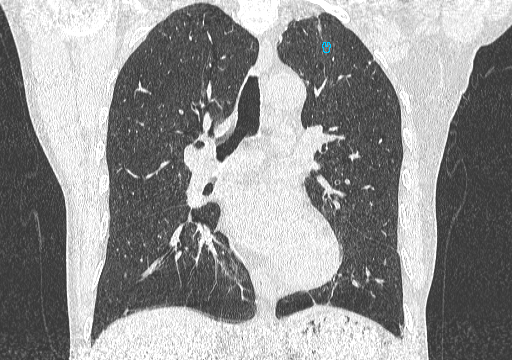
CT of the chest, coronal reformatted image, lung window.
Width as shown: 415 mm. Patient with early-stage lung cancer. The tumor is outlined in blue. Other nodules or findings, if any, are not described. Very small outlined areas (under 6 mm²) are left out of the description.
Nodule within the upper left lung, with aerated lung around it, about 8 by 6 mm in this plane. Only the margin of the tumor lies in this plane.